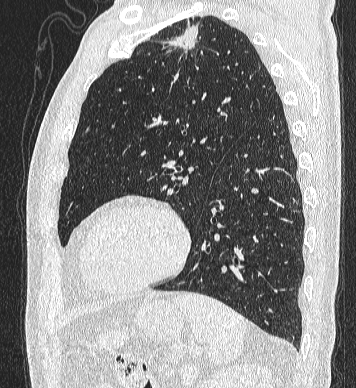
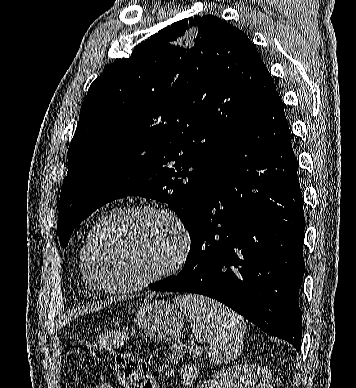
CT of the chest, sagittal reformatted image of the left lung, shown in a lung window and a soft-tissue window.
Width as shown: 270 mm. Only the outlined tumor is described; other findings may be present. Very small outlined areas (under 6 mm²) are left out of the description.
- Findings: This plane shows a solid nodule within the upper left lung, with aerated lung around it, about 2.7 x 1.7 cm.
- Impression: Suspicious for primary lung cancer.